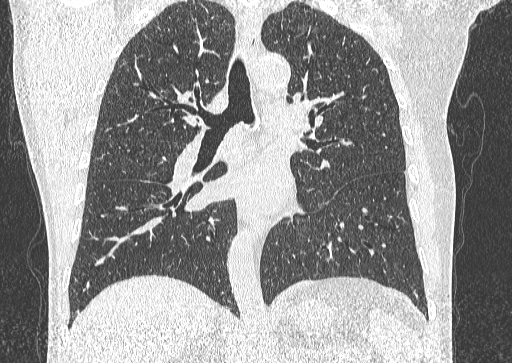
CT of the lungs, coronal reformatted image, lung window settings.
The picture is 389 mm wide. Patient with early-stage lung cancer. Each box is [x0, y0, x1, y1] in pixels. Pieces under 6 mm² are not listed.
- Findings: Nodule within the upper left lung, with aerated lung around it, about 12 x 9 mm in this plane. Only the margin of the tumor lies in this plane.
- Position: [298, 22, 312, 32].